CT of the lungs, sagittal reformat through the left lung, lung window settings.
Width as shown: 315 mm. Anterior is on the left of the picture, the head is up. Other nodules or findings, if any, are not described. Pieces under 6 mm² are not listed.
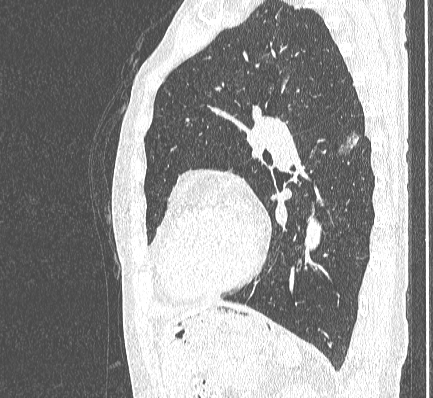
FINDINGS: A nodule is seen within the mid left lung, with aerated lung around it, posteriorly; it measures about 2.3 x 1.5 cm here.
Summary: Primary lung cancer should be considered.